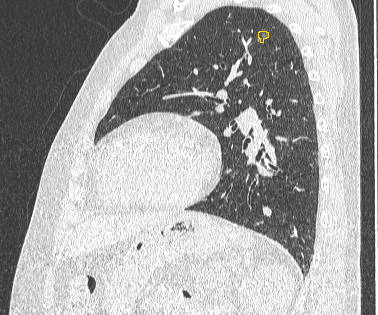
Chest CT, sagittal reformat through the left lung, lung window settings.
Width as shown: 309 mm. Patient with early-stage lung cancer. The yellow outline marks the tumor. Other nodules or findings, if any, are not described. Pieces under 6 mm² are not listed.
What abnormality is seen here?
Nodule in the upper left lung, surrounded by aerated lung, posteriorly, about 9 x 8 mm in this plane. This plane passes near the tumor's edge.